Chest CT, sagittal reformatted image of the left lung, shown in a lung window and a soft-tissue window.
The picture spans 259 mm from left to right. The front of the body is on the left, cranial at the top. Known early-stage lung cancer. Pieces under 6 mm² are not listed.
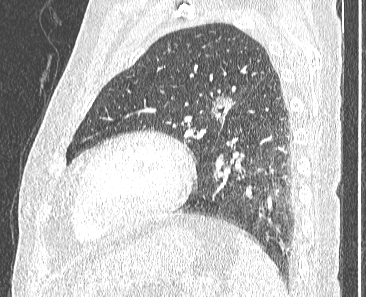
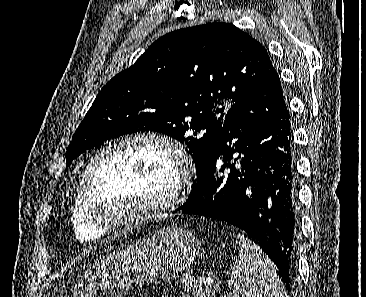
- Findings: This plane shows a solid nodule within the mid left lung, with aerated lung around it, about 22 by 16 mm.
- Impression: In keeping with the known early-stage lung cancer.